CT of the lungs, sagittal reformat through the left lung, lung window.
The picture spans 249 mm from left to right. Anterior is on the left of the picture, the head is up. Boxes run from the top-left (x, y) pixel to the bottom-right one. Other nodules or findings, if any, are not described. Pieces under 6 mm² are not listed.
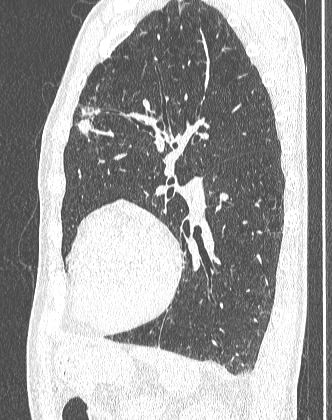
Findings: There is a mass within the left lung, with aerated lung around it, toward the front, measuring about 31 by 18 mm on this plane. This plane passes near the tumor's edge. It lies within (77, 100) to (99, 140).